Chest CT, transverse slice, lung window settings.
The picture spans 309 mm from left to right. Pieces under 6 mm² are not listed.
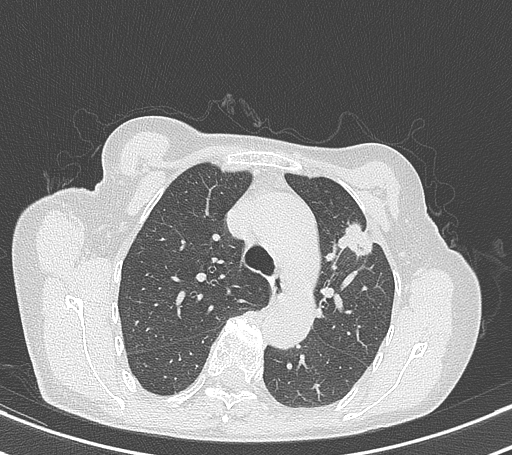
Findings: This slice shows a solid nodule within the left lung, about 22 x 19 mm.
Summary: Concerning for primary lung cancer.